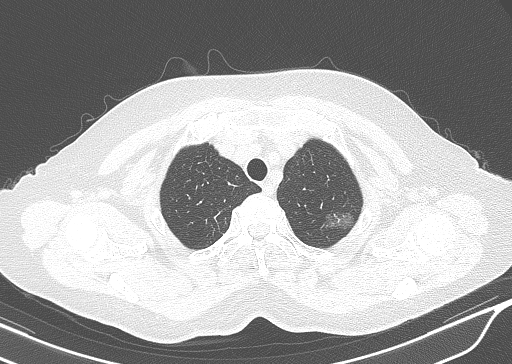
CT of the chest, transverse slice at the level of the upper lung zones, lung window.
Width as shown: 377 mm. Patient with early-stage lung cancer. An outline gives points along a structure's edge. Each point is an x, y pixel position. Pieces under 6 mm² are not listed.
A ground-glass nodule is seen in the upper left lung, surrounded by aerated lung, posteriorly; it measures about 21 x 17 mm here. Its edge follows 342,211 345,211 347,214 349,213 351,215 352,218 348,224 348,227 346,229 342,228 339,229 335,232 331,228 328,229 326,227 327,214 340,213. This is the known early-stage lung cancer.